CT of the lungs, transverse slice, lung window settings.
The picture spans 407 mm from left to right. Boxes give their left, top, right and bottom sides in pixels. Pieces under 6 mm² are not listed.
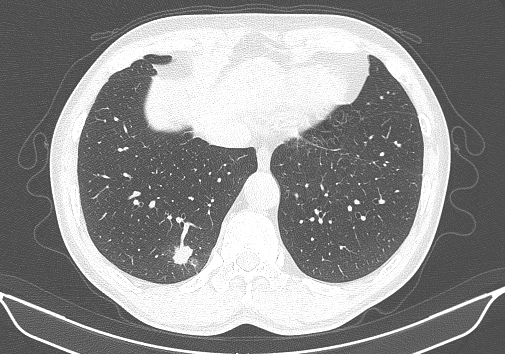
Description: Solid lesion in the lower right lung, surrounded by aerated lung, posteriorly, about 2.6 x 2.0 cm in this plane. Location on the image: left=173, top=244, right=201, bottom=270.
Impression: Primary lung cancer should be considered.